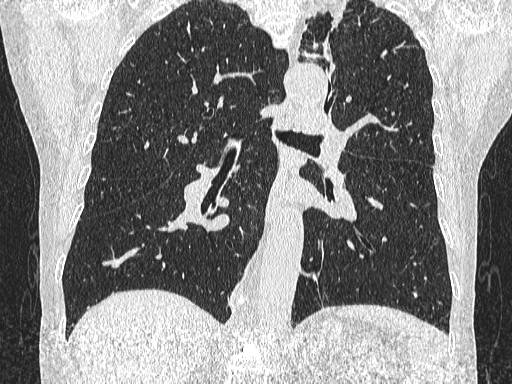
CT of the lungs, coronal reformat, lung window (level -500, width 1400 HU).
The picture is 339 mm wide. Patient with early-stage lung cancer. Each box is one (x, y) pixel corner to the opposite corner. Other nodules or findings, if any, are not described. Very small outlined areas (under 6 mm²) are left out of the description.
Description: Nodule within the lower left lung, with aerated lung around it, about 6 by 4 mm in this plane. This plane passes near the tumor's edge. It lies within (319, 239) to (322, 247).